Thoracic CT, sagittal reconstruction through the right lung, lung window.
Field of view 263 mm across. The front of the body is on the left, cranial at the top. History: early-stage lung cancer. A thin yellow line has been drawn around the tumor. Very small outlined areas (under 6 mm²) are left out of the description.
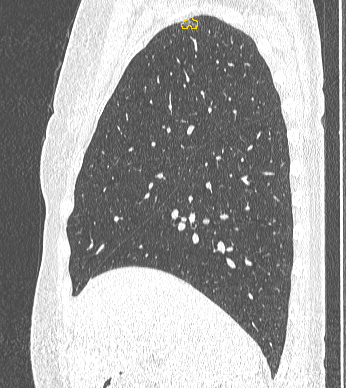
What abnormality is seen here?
This plane shows a lesion in the upper right lung, about 12 by 9 mm. This plane passes near the tumor's edge.